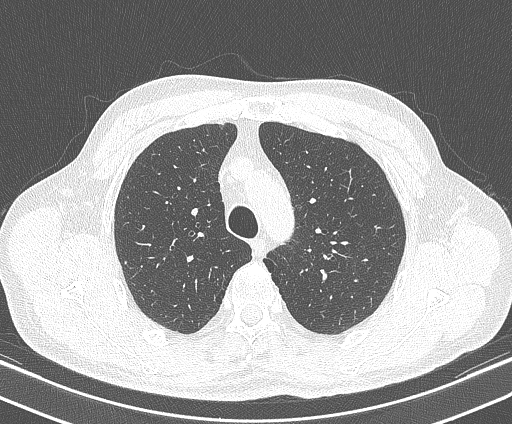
CT of the lungs, axial slice, lung window settings.
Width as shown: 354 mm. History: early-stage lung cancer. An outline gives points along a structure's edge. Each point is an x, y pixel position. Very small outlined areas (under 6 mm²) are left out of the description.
{"findings": "This slice shows a nodule in the upper left lung, surrounded by aerated lung, about 10 x 6 mm. This slice lies near the lower end of the tumor.", "position": "Its outline runs through 365,257 368,257 368,261 365,262 364,265 358,265 359,259 364,259."}